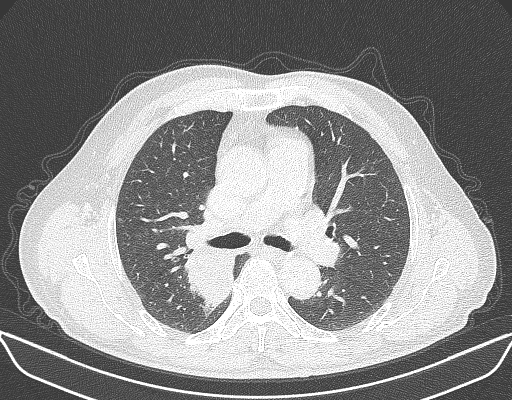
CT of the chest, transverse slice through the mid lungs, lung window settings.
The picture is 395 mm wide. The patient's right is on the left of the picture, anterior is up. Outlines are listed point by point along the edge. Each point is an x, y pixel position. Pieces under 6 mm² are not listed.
- Findings: This slice shows a solid mass in the mid right lung, toward the back, about 4.9 x 4.3 cm.
- Position: 215,247 223,250 233,251 236,255 236,258 232,263 234,280 226,297 221,300 217,306 211,306 204,303 202,301 202,295 190,287 189,278 185,273 185,264 187,259 191,256 193,249 212,249.
- Impression: Primary lung cancer should be considered.